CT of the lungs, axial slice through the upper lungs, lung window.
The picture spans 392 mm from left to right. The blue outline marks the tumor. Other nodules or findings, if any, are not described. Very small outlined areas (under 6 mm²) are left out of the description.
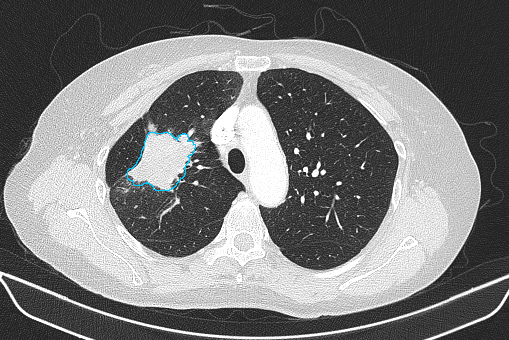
FINDINGS: There is a solid mass in the upper right lung, surrounded by aerated lung, measuring about 5.7 x 4.6 cm on this slice.
Impression: Primary lung cancer should be considered.